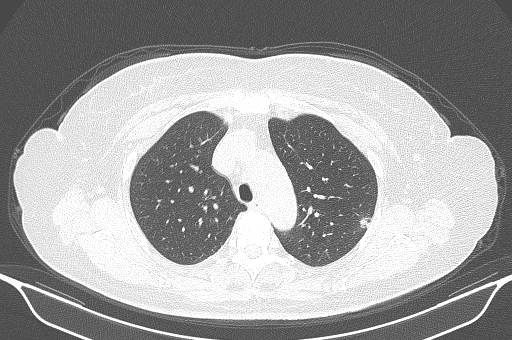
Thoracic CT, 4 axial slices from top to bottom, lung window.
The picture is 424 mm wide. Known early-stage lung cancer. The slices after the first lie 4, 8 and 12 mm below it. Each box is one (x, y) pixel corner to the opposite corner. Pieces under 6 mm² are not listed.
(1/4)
There is a solid nodule within the upper left lung, toward the back, measuring about 11 by 11 mm on this slice. It lies within (359, 217) to (370, 228).
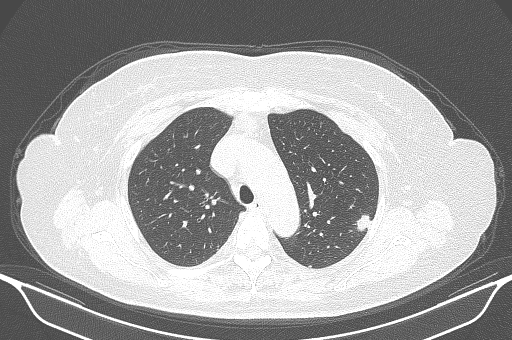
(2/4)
At this level it is about 16 x 13 mm.
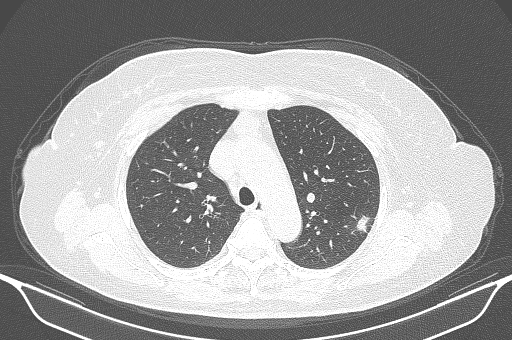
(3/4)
Solid nodule in the upper left lung, surrounded by aerated lung, posteriorly, about 1.4 x 1.1 cm in this plane. Location on the image: (355, 216) to (368, 230).
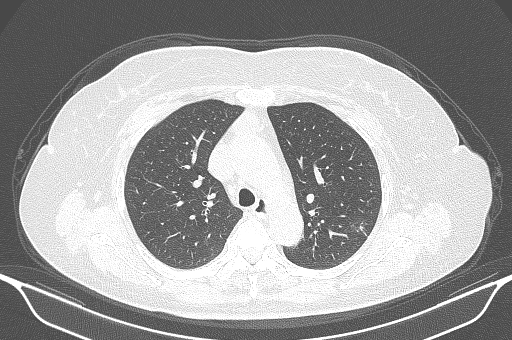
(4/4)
It measures about 7 x 7 mm on this slice. The tumor is larger on the slices above. It lies within (358, 225) to (365, 232).
Summary: Solid nodule measuring 16 x 13 mm on its widest slice and 21 mm from top to bottom, volume about 1.5 mL. In keeping with the known early-stage lung cancer.